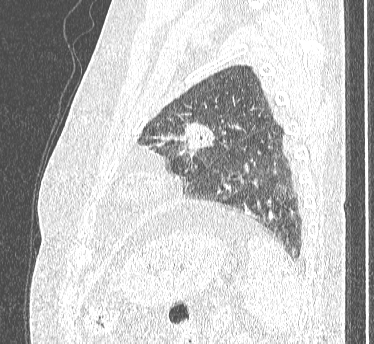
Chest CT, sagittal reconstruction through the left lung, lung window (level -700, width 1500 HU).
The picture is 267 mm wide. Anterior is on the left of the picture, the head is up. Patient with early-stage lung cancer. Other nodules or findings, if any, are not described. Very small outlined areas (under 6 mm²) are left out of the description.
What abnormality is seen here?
This plane shows a nodule within the mid left lung, with aerated lung around it, about 2.6 x 2.0 cm. In keeping with the known early-stage lung cancer.